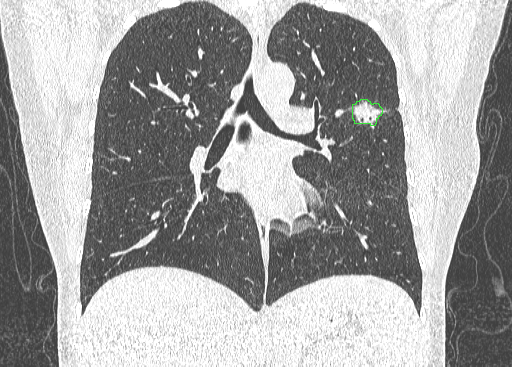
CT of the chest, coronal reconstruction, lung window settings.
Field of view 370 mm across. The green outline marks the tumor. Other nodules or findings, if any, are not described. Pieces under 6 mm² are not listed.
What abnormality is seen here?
There is a nodule in the left lung, surrounded by aerated lung, measuring about 2.2 x 2.0 cm on this plane. Suspicious for primary lung cancer.